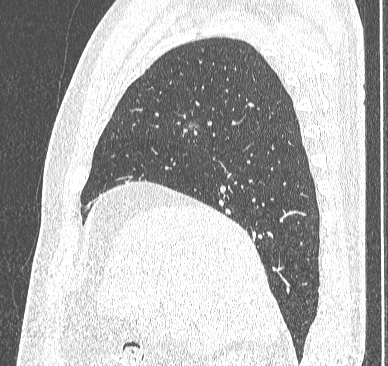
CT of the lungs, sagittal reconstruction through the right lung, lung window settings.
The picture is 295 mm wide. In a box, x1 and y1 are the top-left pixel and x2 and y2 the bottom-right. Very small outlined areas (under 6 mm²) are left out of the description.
On this image: This plane shows a pure ground-glass nodule within the mid right lung, with aerated lung around it, about 14 by 11 mm. Its bounding box is x1=185 y1=118 x2=200 y2=133.
IMPRESSION: Suspicious for primary lung cancer.